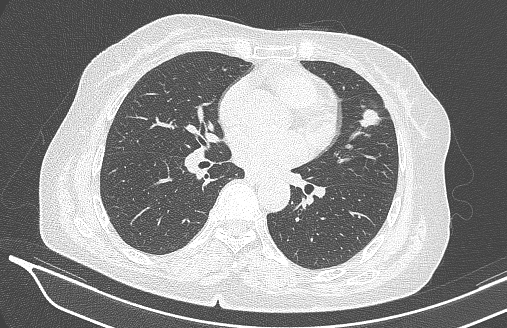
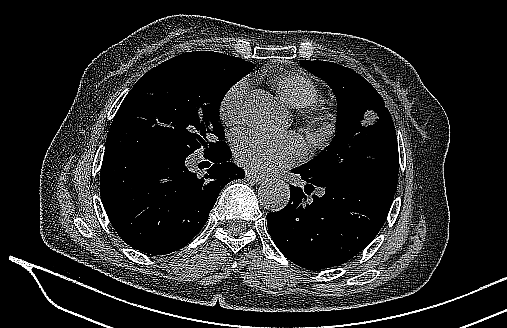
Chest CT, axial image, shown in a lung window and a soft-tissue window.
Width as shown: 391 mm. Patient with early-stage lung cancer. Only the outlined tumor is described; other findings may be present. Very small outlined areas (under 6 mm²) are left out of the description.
FINDINGS: There is a solid nodule in the left lung, surrounded by aerated lung, measuring about 17 x 14 mm on this slice.
Impression: In keeping with the known early-stage lung cancer.